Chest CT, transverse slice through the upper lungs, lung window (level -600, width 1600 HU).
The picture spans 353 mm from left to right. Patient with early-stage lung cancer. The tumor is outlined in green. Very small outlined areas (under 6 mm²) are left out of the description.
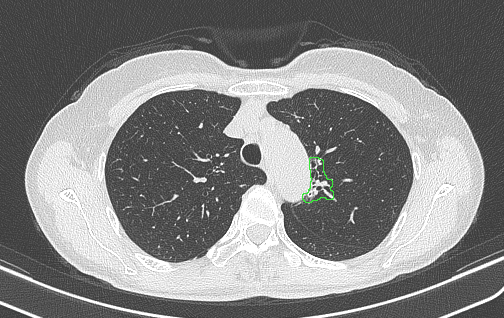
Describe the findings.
Mass in the upper left lung, about 32 by 24 mm in this plane. This is the known early-stage lung cancer.